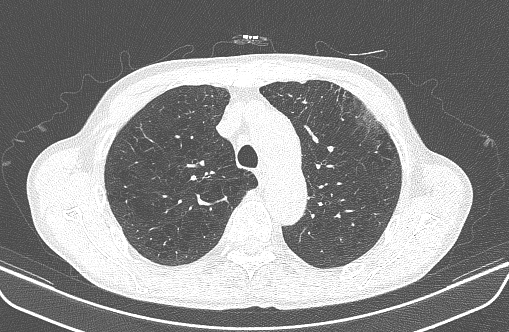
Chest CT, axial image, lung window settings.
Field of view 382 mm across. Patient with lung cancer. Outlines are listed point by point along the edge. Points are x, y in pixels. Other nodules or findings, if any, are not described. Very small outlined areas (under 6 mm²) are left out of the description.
This slice shows a mass in the upper left lung, toward the front, about 41 by 20 mm. Its outline runs through 339,89 345,90 362,105 366,106 374,115 375,118 374,127 371,131 364,132 356,129 348,118 337,111 336,107 332,103 331,97 332,94. This is the known lung cancer.